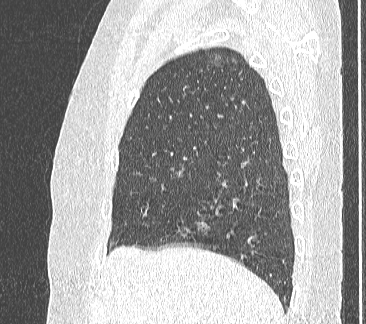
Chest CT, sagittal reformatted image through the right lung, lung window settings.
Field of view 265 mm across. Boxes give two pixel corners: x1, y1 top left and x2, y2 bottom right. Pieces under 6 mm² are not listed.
Pure ground-glass nodule within the upper right lung, with aerated lung around it, about 13 by 11 mm in this plane. Position: x1=210 y1=51 x2=220 y2=67. Concerning for primary lung cancer.